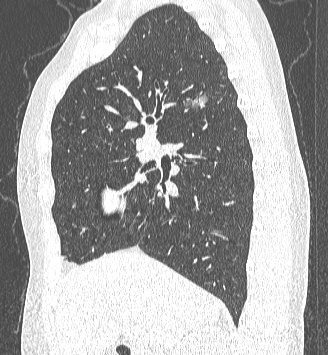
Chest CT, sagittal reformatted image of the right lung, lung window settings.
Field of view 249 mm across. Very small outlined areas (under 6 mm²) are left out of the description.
Findings: Nodule in the right lung, surrounded by aerated lung, toward the back, about 2.1 x 1.6 cm in this plane.
Impression: Primary lung cancer should be considered.